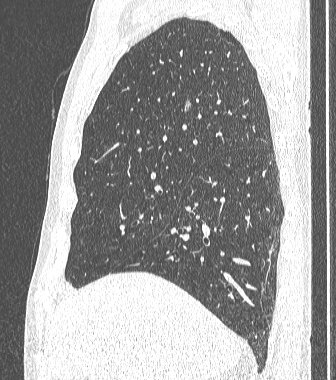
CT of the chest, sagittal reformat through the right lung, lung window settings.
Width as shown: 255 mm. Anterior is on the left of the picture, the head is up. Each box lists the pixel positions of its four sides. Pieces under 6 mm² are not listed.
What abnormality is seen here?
There is a nodule within the upper right lung, with aerated lung around it, measuring about 11 x 6 mm on this plane. Primary lung cancer should be considered.
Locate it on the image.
Location on the image: left=183, top=97, right=190, bottom=110.